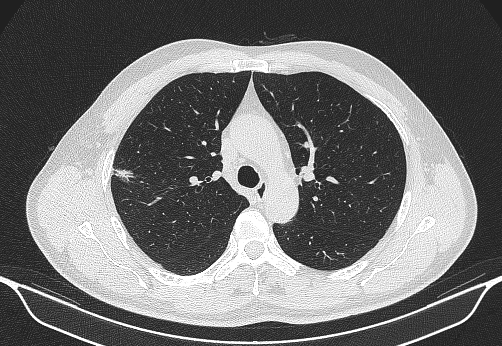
Chest CT, axial slice, lung window settings.
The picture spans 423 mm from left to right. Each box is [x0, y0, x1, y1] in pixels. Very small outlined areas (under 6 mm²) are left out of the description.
Nodule within the right lung, about 9 x 1 mm in this plane. The tumor is larger on the slices above. Position: [122, 172, 132, 172].